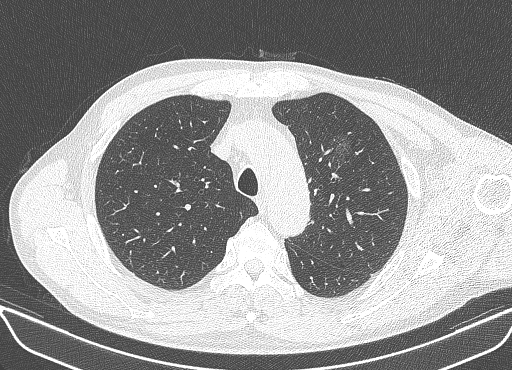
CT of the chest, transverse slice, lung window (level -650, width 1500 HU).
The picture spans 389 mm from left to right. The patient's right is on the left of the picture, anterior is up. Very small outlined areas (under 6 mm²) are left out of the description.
On this image: There is a lesion within the upper left lung, with aerated lung around it, toward the front, measuring about 28 by 20 mm on this slice.
Summary: Concerning for primary lung cancer.